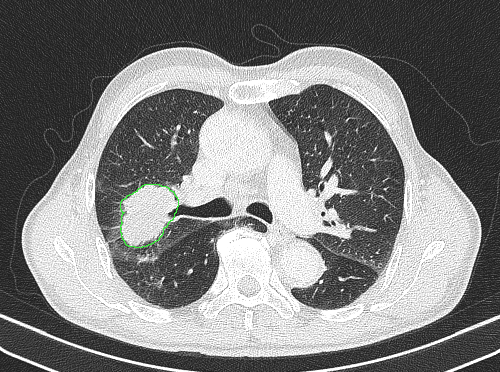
Chest CT, transverse slice, lung window.
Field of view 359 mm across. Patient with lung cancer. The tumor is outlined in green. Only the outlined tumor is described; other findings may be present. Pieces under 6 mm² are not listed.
Description: This slice shows a solid mass within the mid right lung, with aerated lung around it, about 5.0 x 3.7 cm.
Impression: This is the known lung cancer.